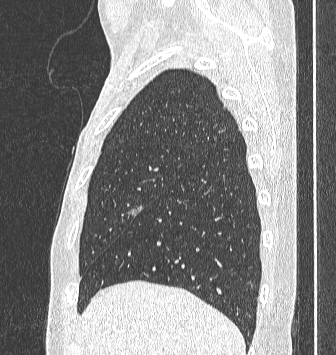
Thoracic CT, sagittal reconstruction through the right lung, lung window settings.
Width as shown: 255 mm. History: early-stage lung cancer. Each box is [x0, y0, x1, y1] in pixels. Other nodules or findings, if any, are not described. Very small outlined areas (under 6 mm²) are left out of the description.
FINDINGS: A nodule is seen in the right lung, surrounded by aerated lung; it measures about 13 x 8 mm here. Location on the image: [129, 204, 141, 217].
Conclusion: In keeping with the known early-stage lung cancer.